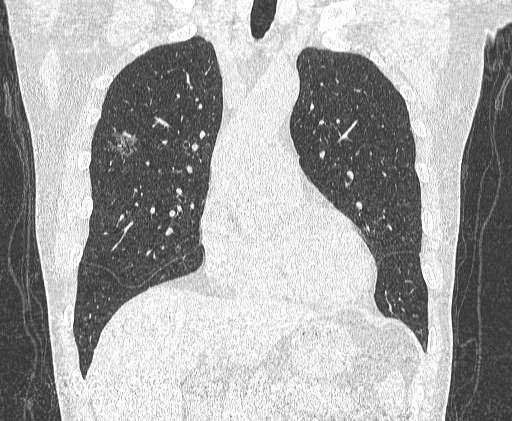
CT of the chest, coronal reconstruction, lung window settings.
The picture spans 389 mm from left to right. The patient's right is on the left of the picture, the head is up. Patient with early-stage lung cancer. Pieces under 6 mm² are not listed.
Findings: This plane shows a nodule within the mid right lung, with aerated lung around it, about 24 x 22 mm.
Impression: This is the known early-stage lung cancer.